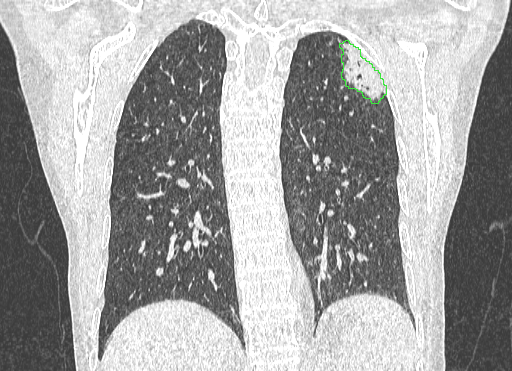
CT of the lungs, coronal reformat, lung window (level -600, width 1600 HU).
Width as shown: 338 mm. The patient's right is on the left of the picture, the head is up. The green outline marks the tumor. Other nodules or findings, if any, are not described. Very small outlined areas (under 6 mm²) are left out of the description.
Solid mass in the upper left lung, about 46 by 23 mm in this plane. Primary lung cancer should be considered.